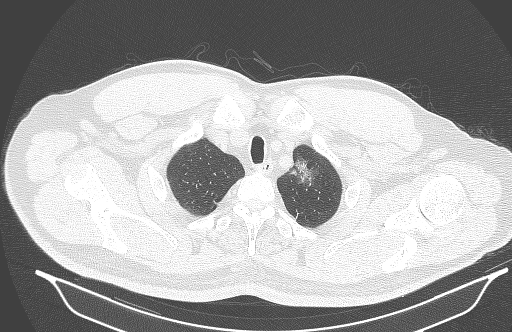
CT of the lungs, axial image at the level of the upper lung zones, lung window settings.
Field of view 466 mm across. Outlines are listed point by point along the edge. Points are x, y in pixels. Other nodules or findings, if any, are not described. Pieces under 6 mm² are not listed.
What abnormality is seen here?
There is a nodule in the upper left lung, measuring about 3.0 x 2.5 cm on this slice. Concerning for primary lung cancer.
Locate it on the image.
Its outline runs through 301,156 305,157 308,163 307,165 308,166 316,169 316,175 313,178 315,182 314,184 308,187 306,187 298,182 290,174 289,170 289,167 292,166 295,163 297,158.